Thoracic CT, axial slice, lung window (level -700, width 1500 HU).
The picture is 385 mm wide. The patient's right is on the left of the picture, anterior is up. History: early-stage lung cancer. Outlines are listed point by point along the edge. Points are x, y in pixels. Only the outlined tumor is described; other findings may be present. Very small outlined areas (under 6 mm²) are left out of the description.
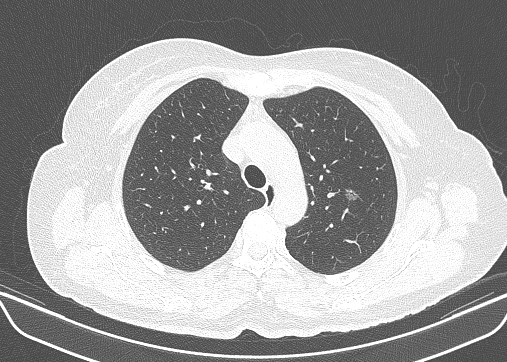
Description: This slice shows a nodule in the upper left lung, surrounded by aerated lung, about 13 x 10 mm. Outline: 348,189 350,190 354,189 357,192 358,194 357,201 351,202 346,198 345,192.
Conclusion: In keeping with the known early-stage lung cancer.